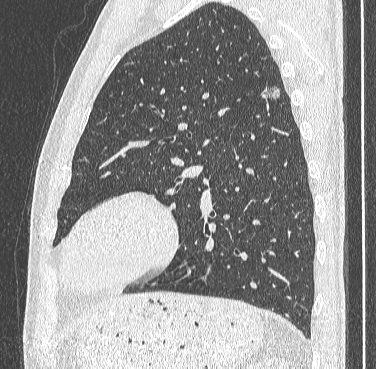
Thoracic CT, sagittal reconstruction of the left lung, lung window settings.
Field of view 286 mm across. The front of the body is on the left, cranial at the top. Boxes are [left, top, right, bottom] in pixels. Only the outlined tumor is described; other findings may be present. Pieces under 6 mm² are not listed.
A nodule is seen in the upper left lung, surrounded by aerated lung, toward the back; it measures about 16 by 14 mm here. Location on the image: [262, 87, 279, 102]. Suspicious for primary lung cancer.